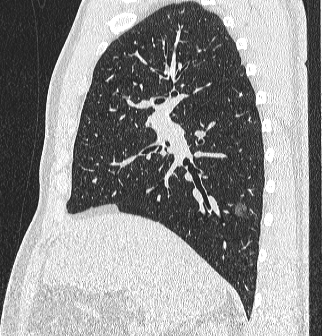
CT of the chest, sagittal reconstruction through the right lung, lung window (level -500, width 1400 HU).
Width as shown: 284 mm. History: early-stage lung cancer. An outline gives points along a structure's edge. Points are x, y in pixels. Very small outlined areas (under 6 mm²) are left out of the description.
Description: Nodule within the lower right lung, with aerated lung around it, posteriorly, about 18 x 14 mm in this plane. Its outline runs through (237, 200) (240, 200) (241, 202) (242, 200) (245, 200) (248, 205) (248, 210) (245, 212) (246, 214) (245, 218) (242, 218) (241, 216) (238, 216) (234, 211) (235, 202).
Summary: In keeping with the known early-stage lung cancer.